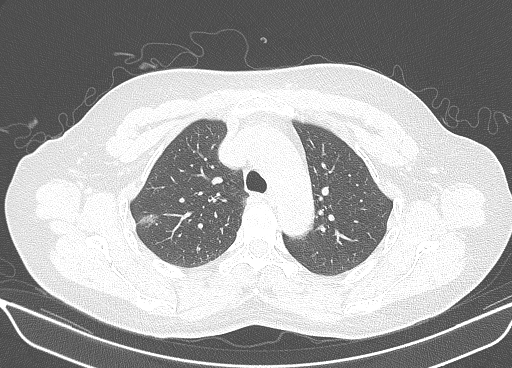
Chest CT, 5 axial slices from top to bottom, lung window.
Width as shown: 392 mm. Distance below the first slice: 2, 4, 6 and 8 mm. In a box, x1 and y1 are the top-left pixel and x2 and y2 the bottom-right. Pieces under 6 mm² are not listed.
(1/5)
This slice shows a nodule in the upper right lung, surrounded by aerated lung, about 18 by 12 mm.
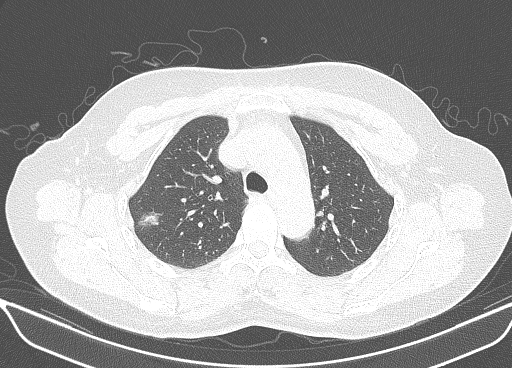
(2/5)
At this level it is about 18 by 14 mm.
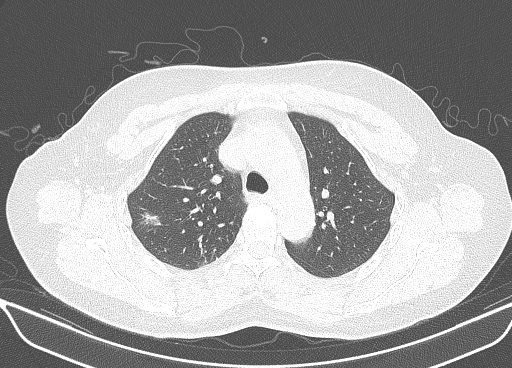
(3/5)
It measures about 17 by 14 mm on this slice.
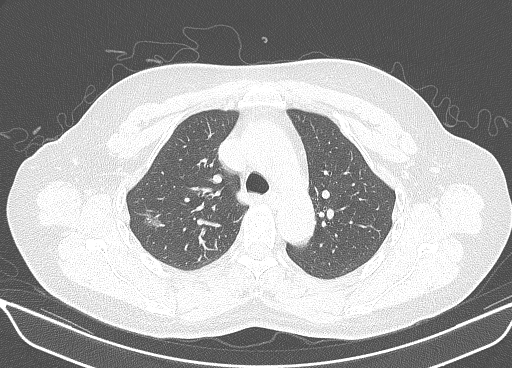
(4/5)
Nodule in the right lung, surrounded by aerated lung, about 1.5 x 1.2 cm in this plane.
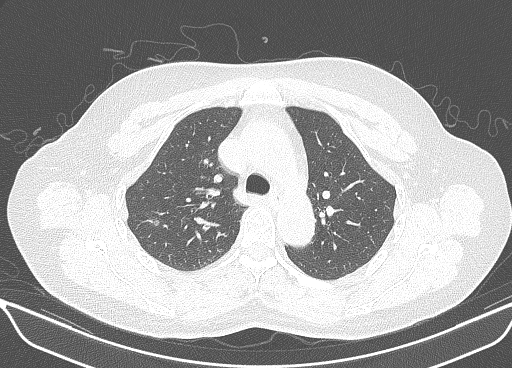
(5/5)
At this level it is about 12 x 9 mm. It lies within x1=148 y1=212 x2=159 y2=226.
Impression: Nodule measuring 1.8 x 1.4 cm on its widest slice and 12 mm from top to bottom, volume about 1.4 mL. Suspicious for primary lung cancer.